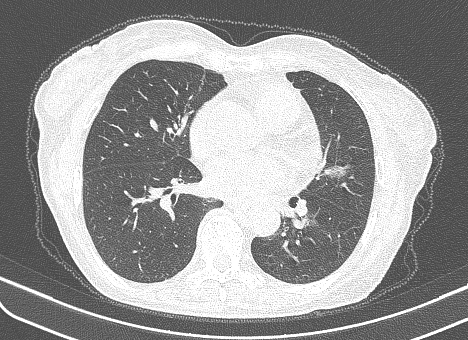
Thoracic CT, axial image, lung window settings.
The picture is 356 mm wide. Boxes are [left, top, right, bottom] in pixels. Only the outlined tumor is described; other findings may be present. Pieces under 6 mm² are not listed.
Findings: There is a nodule in the mid left lung, surrounded by aerated lung, measuring about 23 by 11 mm on this slice. Location on the image: [322, 165, 351, 178].
Summary: Suspicious for primary lung cancer.